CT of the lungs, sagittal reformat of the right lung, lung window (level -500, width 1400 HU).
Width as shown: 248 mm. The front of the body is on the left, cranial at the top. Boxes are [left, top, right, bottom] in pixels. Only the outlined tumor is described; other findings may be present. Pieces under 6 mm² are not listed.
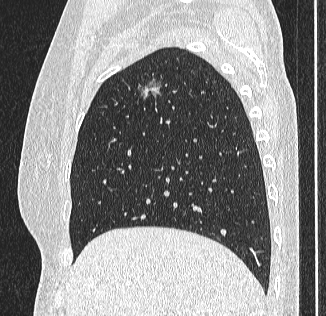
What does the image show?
This plane shows a nodule within the right lung, with aerated lung around it, about 20 x 18 mm. Suspicious for primary lung cancer.
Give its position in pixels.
Position: [139, 78, 161, 96].